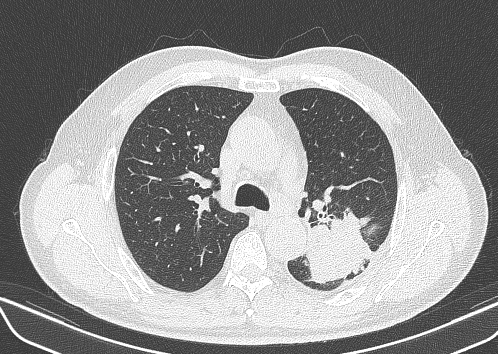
Chest CT, axial image, lung window settings.
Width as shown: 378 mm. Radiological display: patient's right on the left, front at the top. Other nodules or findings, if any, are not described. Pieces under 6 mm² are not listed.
On this image: This slice shows a solid mass in the left lung, toward the back, about 61 by 51 mm.
Impression: Concerning for primary lung cancer.